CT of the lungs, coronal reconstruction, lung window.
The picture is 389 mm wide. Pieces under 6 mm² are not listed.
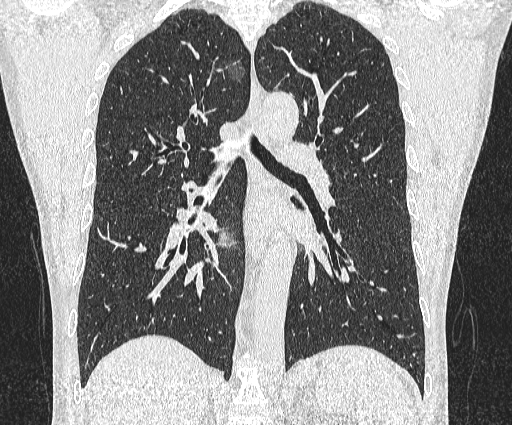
Findings: There is a nodule in the upper right lung, measuring about 17 x 14 mm on this plane.
Summary: Concerning for primary lung cancer.